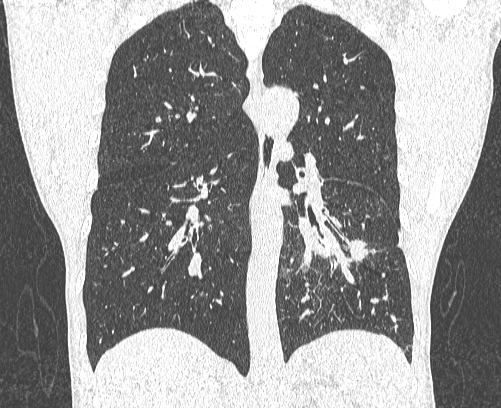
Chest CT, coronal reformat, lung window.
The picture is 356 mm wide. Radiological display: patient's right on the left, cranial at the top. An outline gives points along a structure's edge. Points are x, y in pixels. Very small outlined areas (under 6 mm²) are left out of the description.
{"findings": "This plane shows a lesion in the lower left lung, about 22 by 19 mm. Only the margin of the tumor lies in this plane.", "position": "351,238 362,239 365,242 365,248 367,250 367,254 360,261 351,261 350,266 349,261 350,249 347,247 345,239 346,241 349,241."}